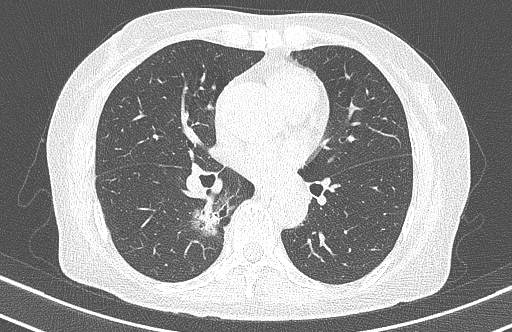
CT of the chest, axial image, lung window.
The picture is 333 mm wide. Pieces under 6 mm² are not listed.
Lesion within the mid right lung, posteriorly, about 23 x 20 mm in this plane. Suspicious for primary lung cancer.